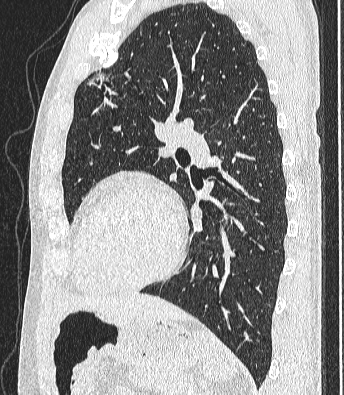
Chest CT, sagittal reformat of the left lung, lung window settings.
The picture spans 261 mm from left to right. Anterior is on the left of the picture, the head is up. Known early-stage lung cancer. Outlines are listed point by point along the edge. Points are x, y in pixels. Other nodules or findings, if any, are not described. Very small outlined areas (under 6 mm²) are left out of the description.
FINDINGS: Nodule in the upper left lung, anteriorly, about 37 x 22 mm in this plane. Outline: (100, 67) (109, 67) (111, 70) (115, 70) (115, 75) (111, 82) (113, 91) (111, 98) (108, 99) (108, 111) (107, 107) (104, 108) (104, 115) (104, 108) (101, 106) (103, 91) (94, 90) (93, 87) (91, 90) (86, 88) (87, 79) (96, 74).
Conclusion: In keeping with the known early-stage lung cancer.